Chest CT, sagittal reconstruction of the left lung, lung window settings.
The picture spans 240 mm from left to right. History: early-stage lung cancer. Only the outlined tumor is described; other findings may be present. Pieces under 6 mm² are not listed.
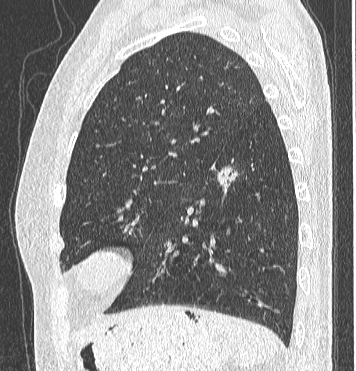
On this image: A solid nodule is seen within the mid left lung, with aerated lung around it, posteriorly; it measures about 1.9 x 1.5 cm here.
IMPRESSION: In keeping with the known early-stage lung cancer.